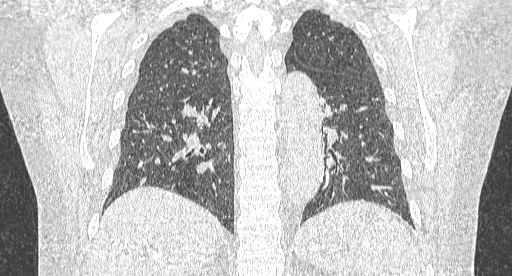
Thoracic CT, coronal reconstruction, lung window (level -600, width 1600 HU).
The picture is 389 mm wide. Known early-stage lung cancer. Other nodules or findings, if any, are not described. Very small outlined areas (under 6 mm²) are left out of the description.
On this image: This plane shows a solid nodule in the mid right lung, about 17 by 14 mm.
Summary: This is the known early-stage lung cancer.